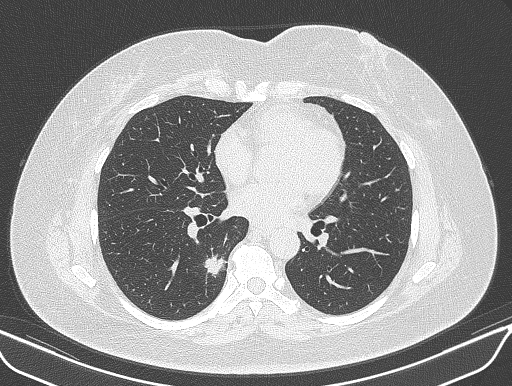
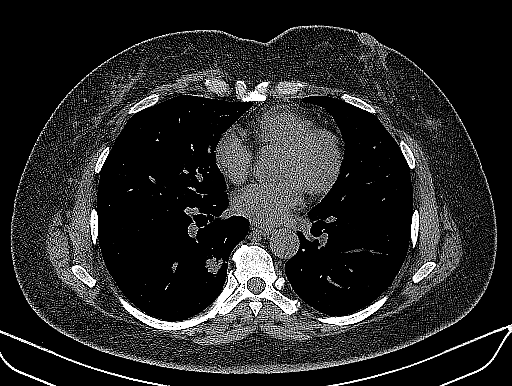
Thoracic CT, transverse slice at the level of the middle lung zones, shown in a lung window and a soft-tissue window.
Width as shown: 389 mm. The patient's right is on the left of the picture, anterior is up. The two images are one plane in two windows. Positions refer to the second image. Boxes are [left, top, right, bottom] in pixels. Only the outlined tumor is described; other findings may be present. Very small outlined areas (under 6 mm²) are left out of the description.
Findings: Solid nodule in the mid right lung, toward the back, about 1.8 x 1.7 cm in this plane. Its bounding box is [203, 255, 224, 276].
Conclusion: Suspicious for primary lung cancer.